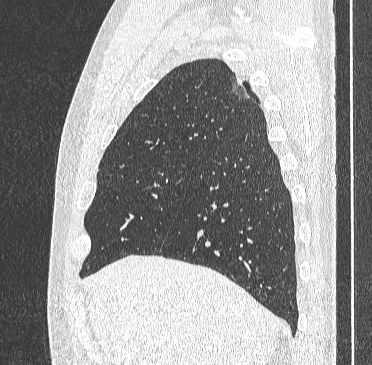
Thoracic CT, sagittal reformatted image of the right lung, lung window (level -600, width 1500 HU).
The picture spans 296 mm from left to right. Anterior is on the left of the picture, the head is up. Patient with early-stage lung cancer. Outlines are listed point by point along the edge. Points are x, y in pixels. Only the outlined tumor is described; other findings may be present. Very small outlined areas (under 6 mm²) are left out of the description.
On this image: Nodule within the upper right lung, with aerated lung around it, posteriorly, about 1.7 x 1.3 cm in this plane. This plane passes near the tumor's edge. Its outline runs through 233,83 244,84 245,91 247,92 248,96 246,98 238,98 235,93 232,93 231,89.